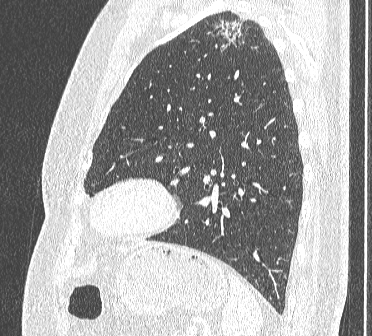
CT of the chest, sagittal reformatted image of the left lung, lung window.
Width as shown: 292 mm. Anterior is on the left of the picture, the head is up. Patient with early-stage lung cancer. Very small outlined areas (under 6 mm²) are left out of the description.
{"findings": "This plane shows a mass within the upper left lung, with aerated lung around it, about 3.4 x 3.1 cm.", "impression": "In keeping with the known early-stage lung cancer."}